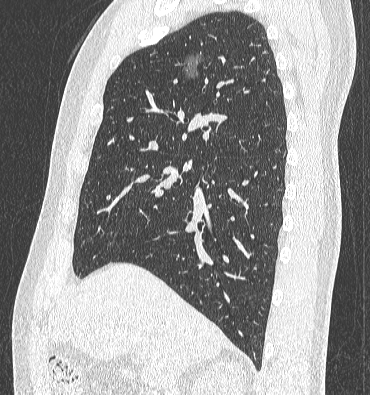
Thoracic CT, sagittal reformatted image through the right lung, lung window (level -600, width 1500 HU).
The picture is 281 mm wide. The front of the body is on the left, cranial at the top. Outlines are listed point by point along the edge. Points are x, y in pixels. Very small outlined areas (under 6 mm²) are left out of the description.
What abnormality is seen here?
This plane shows a ground-glass nodule within the upper right lung, with aerated lung around it, about 22 by 16 mm. Primary lung cancer should be considered.
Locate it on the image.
Its edge follows (190, 53) (203, 54) (203, 58) (200, 61) (200, 66) (197, 67) (196, 77) (187, 77) (186, 75) (185, 57) (189, 55).